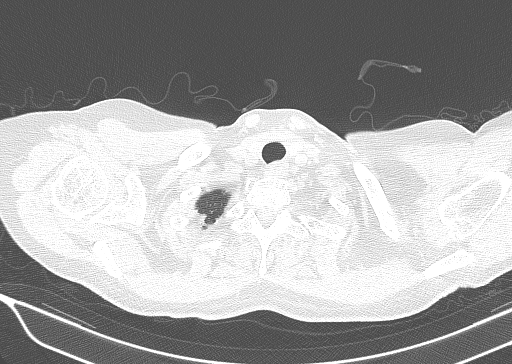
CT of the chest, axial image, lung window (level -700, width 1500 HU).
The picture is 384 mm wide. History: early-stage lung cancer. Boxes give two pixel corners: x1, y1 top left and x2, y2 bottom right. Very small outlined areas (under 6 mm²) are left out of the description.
FINDINGS: This slice shows a lesion within the right lung, about 9 x 5 mm. The tumor is larger on the slices below. Position: x1=196 y1=217 x2=201 y2=228.